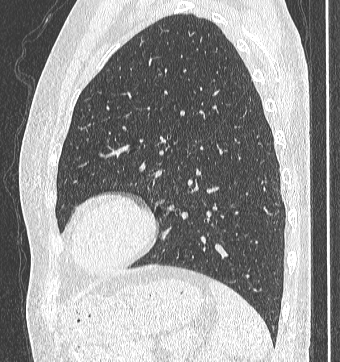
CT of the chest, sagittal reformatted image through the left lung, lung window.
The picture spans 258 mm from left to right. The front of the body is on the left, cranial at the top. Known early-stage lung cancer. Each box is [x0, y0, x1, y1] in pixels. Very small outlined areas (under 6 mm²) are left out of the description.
On this image: Nodule in the mid left lung, surrounded by aerated lung, posteriorly, about 10 by 9 mm in this plane. It lies within [260, 174, 271, 185].
IMPRESSION: In keeping with the known early-stage lung cancer.